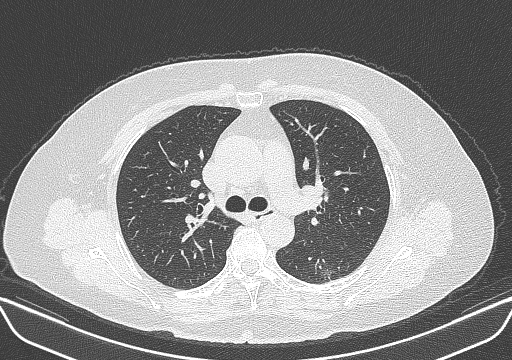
Chest CT, axial slice, lung window (level -600, width 1500 HU).
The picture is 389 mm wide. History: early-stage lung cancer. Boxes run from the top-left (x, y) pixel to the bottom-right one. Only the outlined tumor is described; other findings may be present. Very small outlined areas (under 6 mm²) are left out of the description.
There is a nodule in the left lung, surrounded by aerated lung, posteriorly, measuring about 11 x 8 mm on this slice. The tumor is larger on the slices above. Its bounding box is (320, 267) to (332, 278).